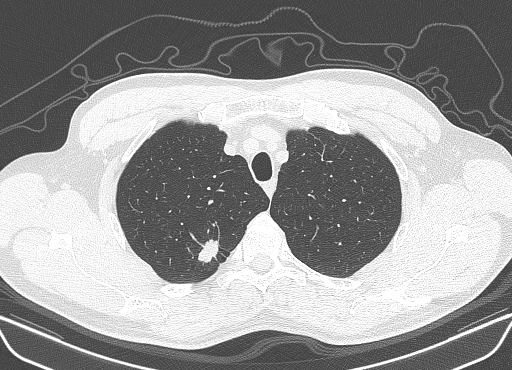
CT of the chest, axial image, lung window (level -650, width 1500 HU).
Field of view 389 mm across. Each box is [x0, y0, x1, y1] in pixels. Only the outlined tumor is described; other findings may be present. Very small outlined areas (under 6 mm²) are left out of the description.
Description: Solid nodule within the upper right lung, toward the back, about 20 by 15 mm in this plane. Location on the image: [198, 239, 218, 262].
Impression: Suspicious for primary lung cancer.